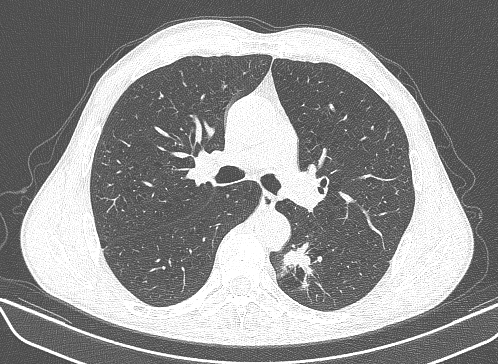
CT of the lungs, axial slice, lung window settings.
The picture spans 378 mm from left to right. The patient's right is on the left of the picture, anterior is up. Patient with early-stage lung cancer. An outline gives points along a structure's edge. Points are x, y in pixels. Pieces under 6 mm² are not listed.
{"findings": "There is a solid nodule in the mid left lung, posteriorly, measuring about 25 x 21 mm on this slice.", "position": "(300, 245) (305, 245) (307, 247) (306, 254) (309, 259) (308, 263) (310, 265) (310, 268) (306, 269) (301, 265) (293, 266) (291, 268) (287, 267) (283, 268) (282, 264) (284, 261) (284, 255) (292, 249) (295, 249) (298, 251) (299, 250) (298, 247).", "impression": "This is the known early-stage lung cancer."}